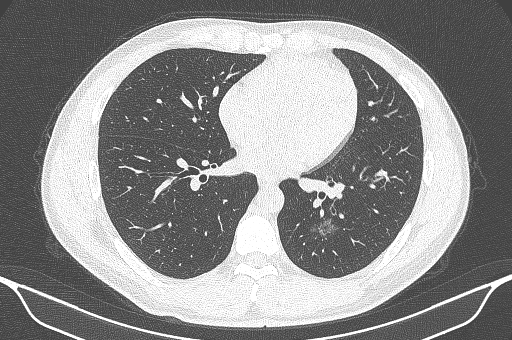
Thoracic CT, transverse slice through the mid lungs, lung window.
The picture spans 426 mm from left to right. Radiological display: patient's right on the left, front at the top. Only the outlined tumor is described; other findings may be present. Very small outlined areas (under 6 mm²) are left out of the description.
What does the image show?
Nodule within the mid left lung, with aerated lung around it, toward the back, about 2.1 x 1.7 cm in this plane. Suspicious for primary lung cancer.